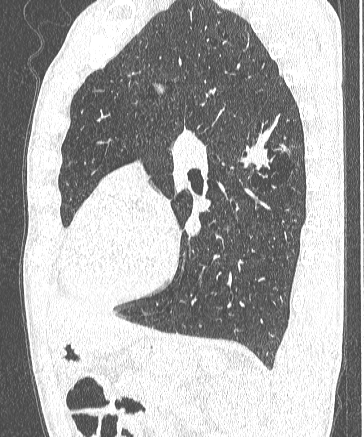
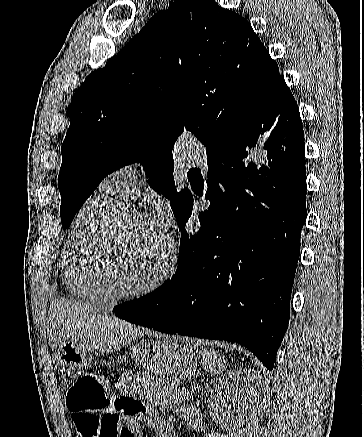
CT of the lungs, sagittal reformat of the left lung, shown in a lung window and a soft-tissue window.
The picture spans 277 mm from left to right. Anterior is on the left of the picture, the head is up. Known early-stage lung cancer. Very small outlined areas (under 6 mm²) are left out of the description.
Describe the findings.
There is a solid nodule within the mid left lung, with aerated lung around it, posteriorly, measuring about 2.5 x 2.2 cm on this plane. This is the known early-stage lung cancer.
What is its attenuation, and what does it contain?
It has a median attenuation of about 15 HU.